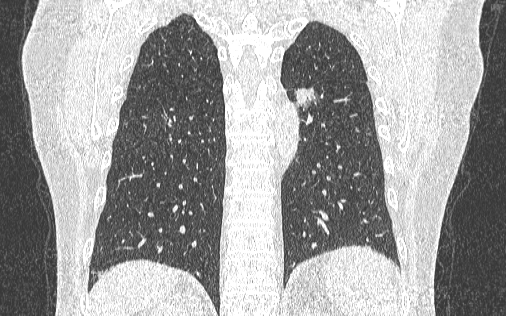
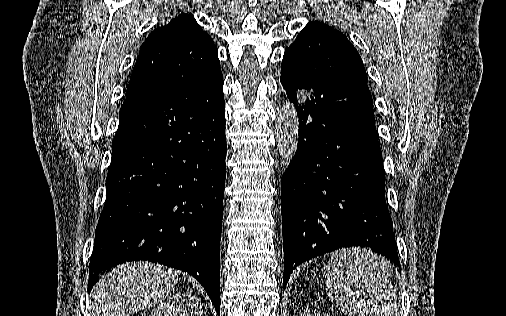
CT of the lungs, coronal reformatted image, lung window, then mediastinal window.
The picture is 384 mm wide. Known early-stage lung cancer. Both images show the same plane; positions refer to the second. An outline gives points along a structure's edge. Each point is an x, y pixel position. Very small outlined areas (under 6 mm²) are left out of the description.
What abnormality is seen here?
There is a solid nodule in the left lung, surrounded by aerated lung, measuring about 22 by 19 mm on this plane. This is the known early-stage lung cancer.
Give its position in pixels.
Its outline runs through 300,86 303,88 305,87 314,88 314,91 316,94 318,96 321,95 322,99 320,100 318,98 314,100 313,102 311,100 310,104 307,105 305,110 303,110 299,101 297,100 296,94 297,88.